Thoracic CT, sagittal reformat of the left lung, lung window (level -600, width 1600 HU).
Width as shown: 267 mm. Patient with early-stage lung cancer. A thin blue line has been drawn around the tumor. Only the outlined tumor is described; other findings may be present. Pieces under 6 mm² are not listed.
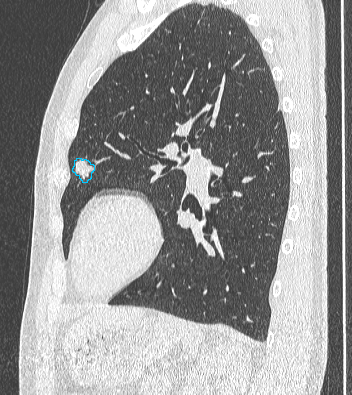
Description: Solid nodule in the mid left lung, surrounded by aerated lung, anteriorly, about 19 x 16 mm in this plane.
Impression: This is the known early-stage lung cancer.